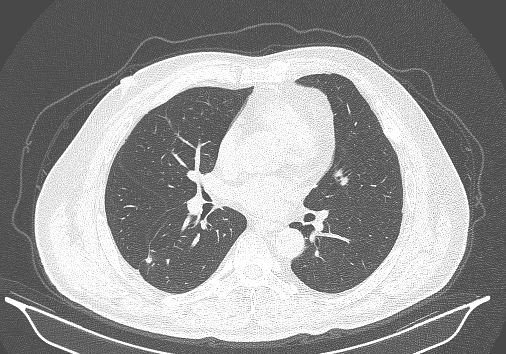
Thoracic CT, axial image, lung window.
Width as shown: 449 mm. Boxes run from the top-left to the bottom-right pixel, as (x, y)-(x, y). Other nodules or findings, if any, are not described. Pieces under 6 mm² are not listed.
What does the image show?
This slice shows a nodule in the mid right lung, surrounded by aerated lung, toward the back, about 12 x 9 mm. This slice lies near the upper end of the tumor.
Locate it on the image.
Its bounding box is (145, 251)-(154, 263).